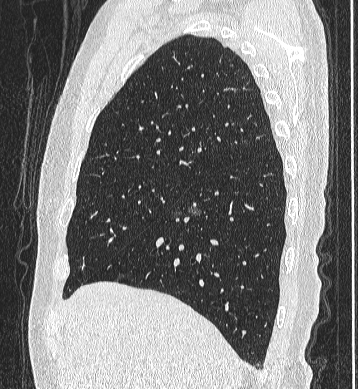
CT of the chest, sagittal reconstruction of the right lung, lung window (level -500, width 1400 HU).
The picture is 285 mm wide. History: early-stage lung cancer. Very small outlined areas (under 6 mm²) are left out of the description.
FINDINGS: This plane shows a nodule within the right lung, with aerated lung around it, about 22 by 11 mm.
Conclusion: This is the known early-stage lung cancer.